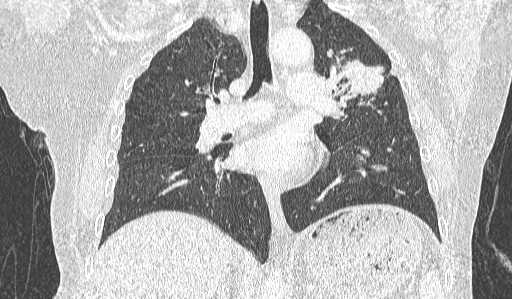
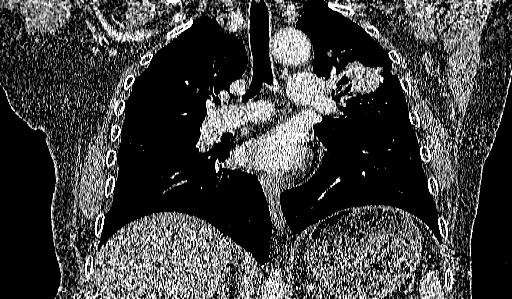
CT of the chest, coronal reformatted image, lung window, then mediastinal window.
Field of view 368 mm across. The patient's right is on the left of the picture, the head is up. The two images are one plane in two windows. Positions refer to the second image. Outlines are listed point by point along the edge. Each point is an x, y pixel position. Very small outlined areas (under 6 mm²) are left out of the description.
A solid mass is seen within the left lung; it measures about 32 x 29 mm here. It has a median CT number of about 75 HU. Its edge follows 354,60 360,60 363,65 377,64 379,67 381,65 383,68 381,77 384,81 380,83 370,96 360,94 355,98 354,95 349,94 351,84 348,80 348,75 343,73 342,68 344,65 347,65. Concerning for primary lung cancer.